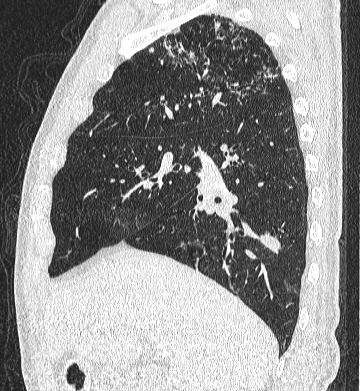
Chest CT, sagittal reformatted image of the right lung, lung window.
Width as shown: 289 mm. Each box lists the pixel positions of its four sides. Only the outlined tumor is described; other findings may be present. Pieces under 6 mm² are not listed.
FINDINGS: Lesion within the lower right lung, with aerated lung around it, posteriorly, about 24 by 15 mm in this plane. Only the margin of the tumor lies in this plane. Its bounding box is left=260, top=230, right=282, bottom=253.